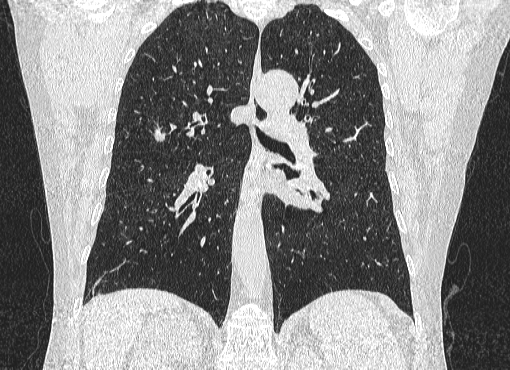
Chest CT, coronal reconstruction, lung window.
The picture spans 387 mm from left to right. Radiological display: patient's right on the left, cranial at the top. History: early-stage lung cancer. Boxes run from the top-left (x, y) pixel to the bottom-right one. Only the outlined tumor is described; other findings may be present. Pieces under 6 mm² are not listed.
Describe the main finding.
This plane shows a nodule within the mid right lung, with aerated lung around it, about 14 by 10 mm. This is the known early-stage lung cancer.
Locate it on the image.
Location on the image: (153, 128) to (165, 142).